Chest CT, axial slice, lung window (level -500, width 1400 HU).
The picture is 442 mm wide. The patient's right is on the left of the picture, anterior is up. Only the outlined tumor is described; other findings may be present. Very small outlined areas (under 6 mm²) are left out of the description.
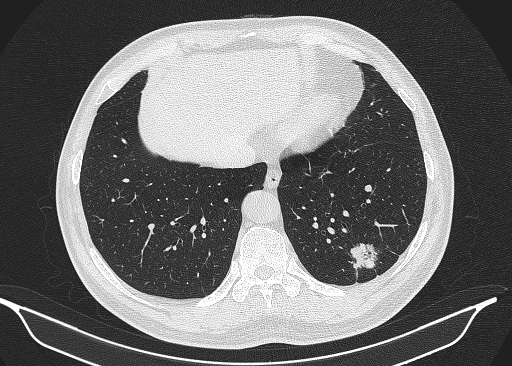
Description: This slice shows a lesion within the lower left lung, with aerated lung around it, posteriorly, about 2.8 x 2.6 cm.
Summary: Primary lung cancer should be considered.